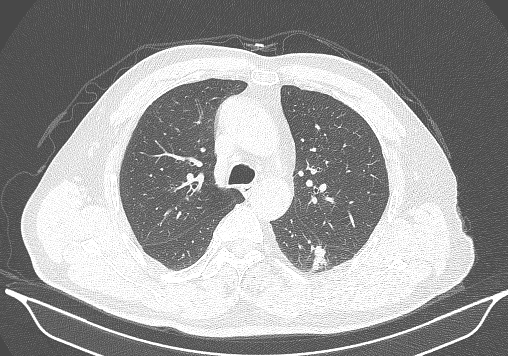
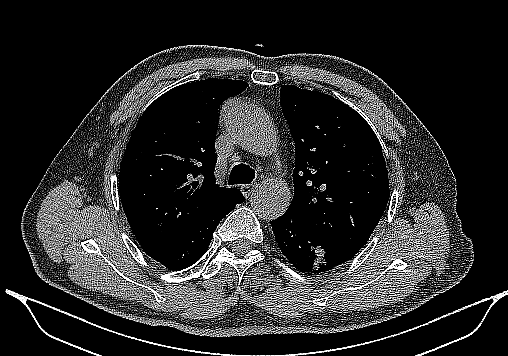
Chest CT, axial slice, shown in a lung window and a soft-tissue window.
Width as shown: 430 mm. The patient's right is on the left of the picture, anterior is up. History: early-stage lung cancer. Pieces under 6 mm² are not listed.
Description: A solid nodule is seen within the left lung, toward the back; it measures about 2.2 x 1.5 cm here.
Summary: This is the known early-stage lung cancer.